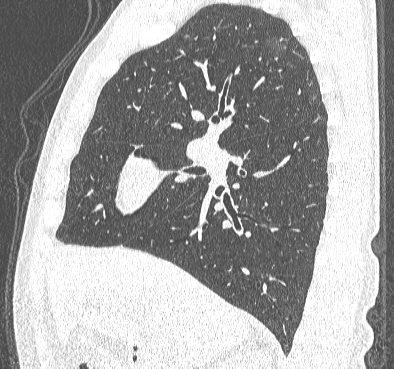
Chest CT, sagittal reformatted image of the right lung, lung window.
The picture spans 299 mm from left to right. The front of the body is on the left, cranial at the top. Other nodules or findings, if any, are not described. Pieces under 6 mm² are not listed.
Findings: A nodule is seen in the upper right lung, surrounded by aerated lung, posteriorly; it measures about 2.0 x 1.5 cm here.
Conclusion: Concerning for primary lung cancer.